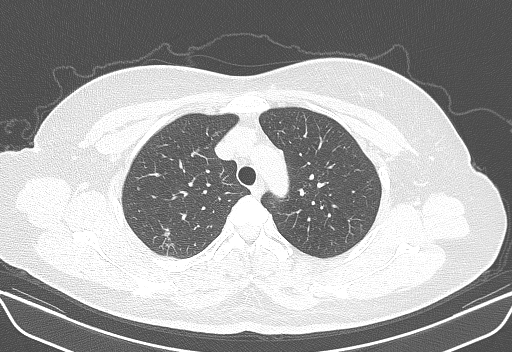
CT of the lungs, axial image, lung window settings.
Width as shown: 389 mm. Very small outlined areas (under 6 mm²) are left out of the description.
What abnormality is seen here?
This slice shows a nodule within the upper right lung, with aerated lung around it, posteriorly, about 1.7 x 1.1 cm. Suspicious for primary lung cancer.